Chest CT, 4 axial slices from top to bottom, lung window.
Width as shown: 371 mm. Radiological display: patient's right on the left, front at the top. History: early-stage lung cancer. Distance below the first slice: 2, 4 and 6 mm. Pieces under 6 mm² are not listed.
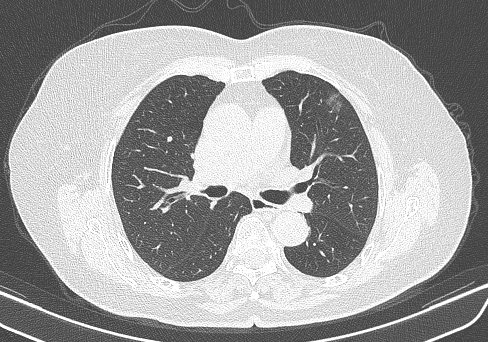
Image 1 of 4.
A nodule is seen within the mid left lung, with aerated lung around it, toward the front; it measures about 1.7 x 1.6 cm here.
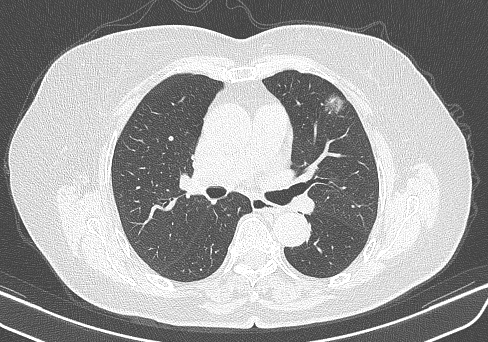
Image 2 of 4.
The nodule measures about 20 by 17 mm here.
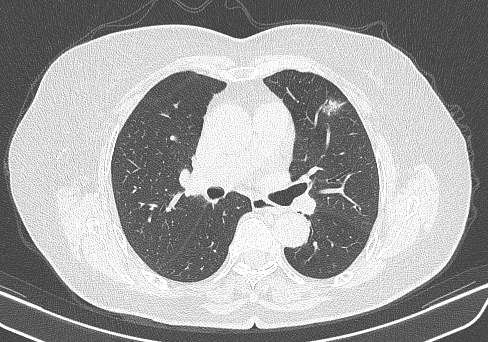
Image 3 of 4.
At this level it is about 20 x 19 mm.
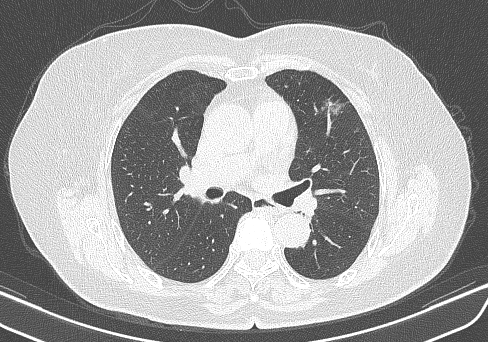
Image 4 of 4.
The nodule measures about 20 x 15 mm here.
Summary: The nodule measures 20 by 19 mm at its widest and spans 11 mm craniocaudally. In keeping with the known early-stage lung cancer.